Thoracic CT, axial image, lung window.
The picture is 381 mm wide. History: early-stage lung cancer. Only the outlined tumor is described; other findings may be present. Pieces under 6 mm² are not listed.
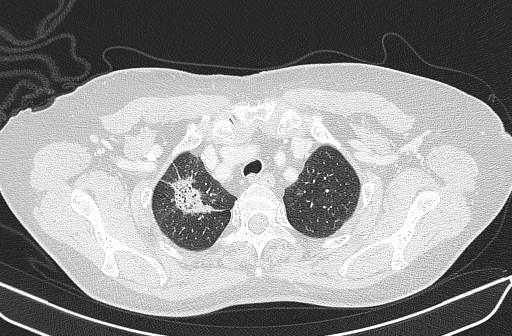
On this image: A solid mass is seen in the upper right lung, surrounded by aerated lung; it measures about 36 x 28 mm here.
Summary: In keeping with the known early-stage lung cancer.